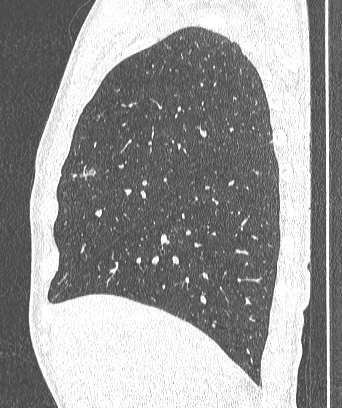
CT of the chest, sagittal reconstruction of the right lung, lung window.
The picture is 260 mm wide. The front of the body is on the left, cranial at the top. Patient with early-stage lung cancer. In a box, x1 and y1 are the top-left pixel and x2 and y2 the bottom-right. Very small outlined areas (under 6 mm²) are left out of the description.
Description: There is a nodule within the mid right lung, with aerated lung around it, anteriorly, measuring about 20 by 10 mm on this plane. It lies within x1=70 y1=167 x2=95 y2=179.
Impression: This is the known early-stage lung cancer.